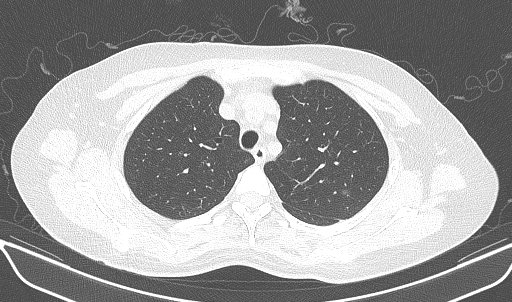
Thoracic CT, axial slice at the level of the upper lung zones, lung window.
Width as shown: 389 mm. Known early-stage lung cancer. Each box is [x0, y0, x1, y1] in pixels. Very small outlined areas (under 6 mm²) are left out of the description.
- Findings: This slice shows a nodule within the upper left lung, with aerated lung around it, toward the back, about 8 x 8 mm.
- Position: [340, 188, 350, 198].
- Impression: In keeping with the known early-stage lung cancer.